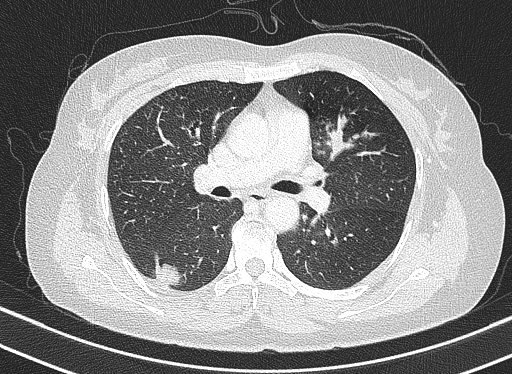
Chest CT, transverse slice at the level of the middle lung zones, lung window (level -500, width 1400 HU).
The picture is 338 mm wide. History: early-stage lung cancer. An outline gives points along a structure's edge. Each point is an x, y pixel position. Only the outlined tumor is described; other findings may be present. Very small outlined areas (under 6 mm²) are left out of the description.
- Findings: Solid nodule within the mid right lung, posteriorly, about 22 x 19 mm in this plane.
- Position: 156,264 170,264 178,269 180,274 180,286 168,289 161,285 152,284 149,278 153,276 156,272 154,271 154,266.
- Impression: This is the known early-stage lung cancer.